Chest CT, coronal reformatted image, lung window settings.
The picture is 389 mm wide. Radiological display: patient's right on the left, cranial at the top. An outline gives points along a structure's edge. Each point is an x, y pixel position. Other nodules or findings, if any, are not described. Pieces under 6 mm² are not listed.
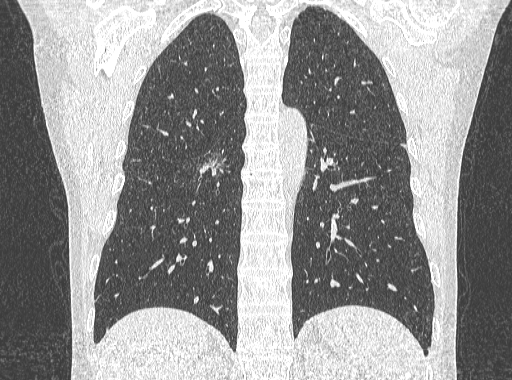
A nodule is seen within the mid right lung, with aerated lung around it; it measures about 22 x 20 mm here. Its edge follows 206,153 219,153 220,157 223,158 224,161 224,166 222,169 219,173 216,173 214,177 212,178 210,177 208,173 203,173 202,168 200,166 198,169 196,167 197,163 203,160. Suspicious for primary lung cancer.